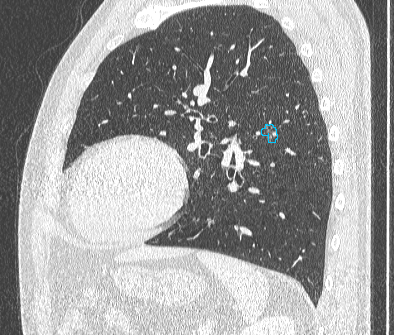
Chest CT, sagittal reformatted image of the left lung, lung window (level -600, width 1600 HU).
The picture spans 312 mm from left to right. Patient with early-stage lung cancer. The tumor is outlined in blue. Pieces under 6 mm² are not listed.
- Findings: Nodule within the mid left lung, with aerated lung around it, posteriorly, about 15 x 11 mm in this plane.
- Impression: This is the known early-stage lung cancer.